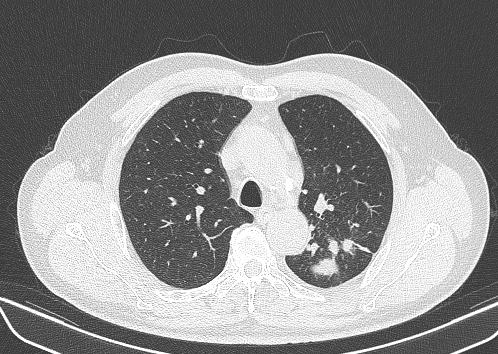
Thoracic CT, axial image at the level of the upper lung zones, lung window settings.
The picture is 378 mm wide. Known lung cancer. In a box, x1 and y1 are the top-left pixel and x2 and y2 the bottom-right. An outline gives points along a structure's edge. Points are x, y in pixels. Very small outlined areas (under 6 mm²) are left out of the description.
- Findings: The outlined tumor is cut in three separate parts on this slice. The tumor lies within the upper left lung, with aerated lung around it, posteriorly. Part 1 measures about 24 by 18 mm. Part 2 measures about 5 x 4 mm. Part 3 measures about 5 by 4 mm. The tumor is larger on the slices below.
- Position: Part 1. Outline: 324,254 332,257 336,262 337,265 336,268 338,273 335,278 331,279 328,278 325,274 316,272 314,273 309,270 308,267 309,263 311,261 318,260 319,257. Part 2. Location on the image: x1=336 y1=245 x2=340 y2=250. Part 3. Its bounding box is x1=342 y1=243 x2=346 y2=248.